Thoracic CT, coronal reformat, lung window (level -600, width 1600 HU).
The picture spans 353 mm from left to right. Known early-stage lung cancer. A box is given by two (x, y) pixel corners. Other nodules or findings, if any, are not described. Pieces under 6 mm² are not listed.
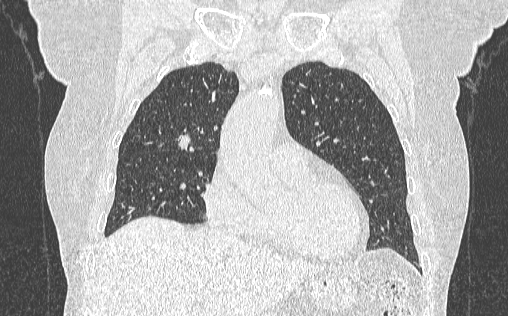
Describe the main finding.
Lesion in the mid right lung, surrounded by aerated lung, about 13 by 11 mm in this plane. This plane passes near the tumor's edge.
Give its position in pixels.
It lies within (179, 135)-(192, 150).